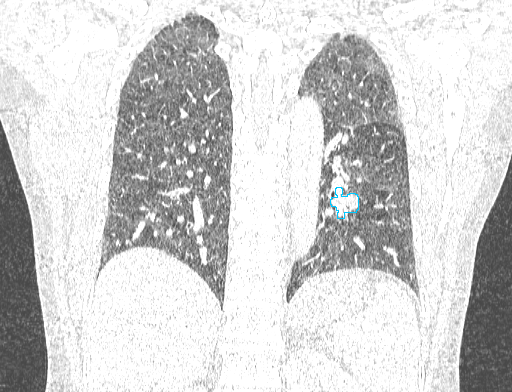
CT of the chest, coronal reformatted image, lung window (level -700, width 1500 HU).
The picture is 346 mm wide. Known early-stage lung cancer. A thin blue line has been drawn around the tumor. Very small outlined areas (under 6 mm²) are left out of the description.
Description: There is a lesion within the lower left lung, measuring about 21 x 19 mm on this plane. Only the margin of the tumor lies in this plane.